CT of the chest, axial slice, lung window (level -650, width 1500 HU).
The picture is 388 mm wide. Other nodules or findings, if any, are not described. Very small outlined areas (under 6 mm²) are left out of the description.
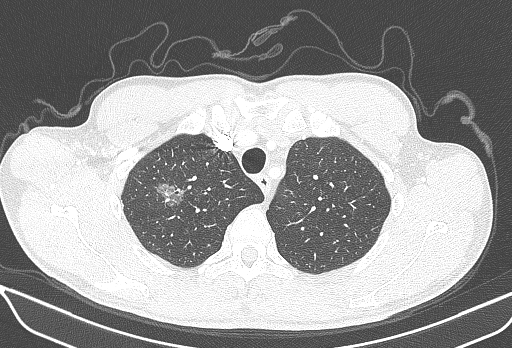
Description: Lesion within the upper right lung, with aerated lung around it, about 23 by 18 mm in this plane.
Summary: Suspicious for primary lung cancer.